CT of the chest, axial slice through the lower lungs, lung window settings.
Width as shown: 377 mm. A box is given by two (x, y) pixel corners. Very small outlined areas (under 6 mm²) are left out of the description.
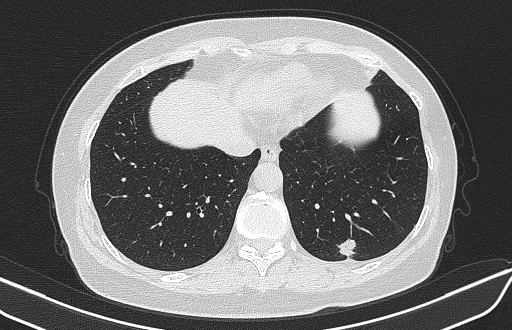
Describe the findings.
There is a solid nodule within the lower left lung, with aerated lung around it, toward the back, measuring about 13 x 12 mm on this slice. Suspicious for primary lung cancer.
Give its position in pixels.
It lies within (340, 239)-(354, 255).